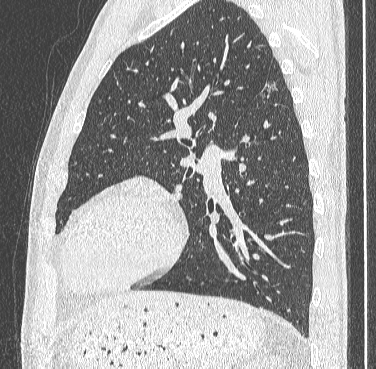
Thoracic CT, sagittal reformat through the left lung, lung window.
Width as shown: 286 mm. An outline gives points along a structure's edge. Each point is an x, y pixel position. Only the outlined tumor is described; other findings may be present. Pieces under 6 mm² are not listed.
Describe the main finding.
There is a nodule in the upper left lung, surrounded by aerated lung, toward the back, measuring about 18 x 12 mm on this plane. Suspicious for primary lung cancer.
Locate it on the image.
Outline: (270, 79) (274, 80) (277, 91) (270, 93) (270, 100) (265, 100) (261, 96) (261, 90) (265, 86) (266, 82).